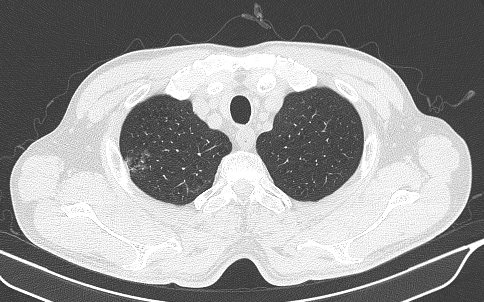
Thoracic CT, axial image, lung window (level -600, width 1500 HU).
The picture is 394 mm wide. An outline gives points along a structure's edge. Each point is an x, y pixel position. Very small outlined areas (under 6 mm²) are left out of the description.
There is a lesion within the upper right lung, measuring about 22 x 22 mm on this slice. Outline: 144,150 147,151 149,154 148,161 150,164 147,167 148,168 147,171 145,172 141,171 136,173 131,172 128,166 129,163 126,158 127,155 132,153 135,154 138,151 141,152. Suspicious for primary lung cancer.